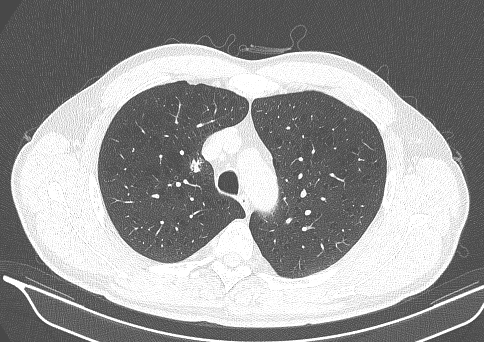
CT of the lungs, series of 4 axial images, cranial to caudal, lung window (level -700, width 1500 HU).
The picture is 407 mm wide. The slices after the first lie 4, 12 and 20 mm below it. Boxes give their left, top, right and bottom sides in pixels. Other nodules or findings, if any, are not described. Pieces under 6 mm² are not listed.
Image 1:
There is a nodule in the upper right lung, surrounded by aerated lung, measuring about 13 x 11 mm on this slice. Position: left=190, top=158, right=202, bottom=172.
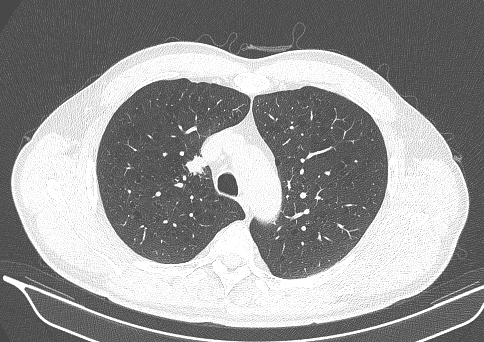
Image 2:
There is a solid nodule in the upper right lung, measuring about 2.0 x 1.8 cm on this slice.
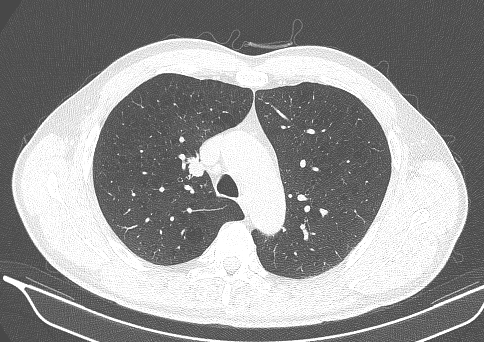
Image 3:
The solid nodule measures about 1.9 x 1.5 cm here.
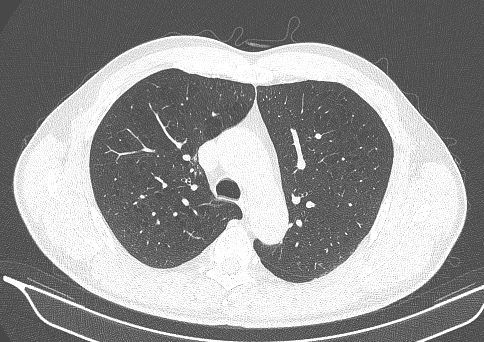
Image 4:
Nodule in the upper right lung, about 9 by 6 mm in this plane. The tumor is larger on the slices above. It lies within left=191, top=168, right=201, bottom=173.
Conclusion: The solid nodule measures 2.0 x 1.8 cm at its widest and spans 23 mm craniocaudally. Suspicious for primary lung cancer.